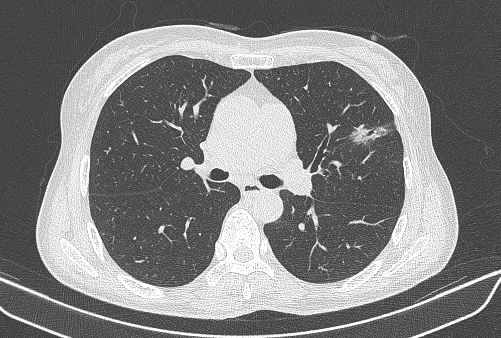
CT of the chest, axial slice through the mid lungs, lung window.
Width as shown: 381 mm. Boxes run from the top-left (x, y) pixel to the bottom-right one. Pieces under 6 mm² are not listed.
FINDINGS: Mass in the mid left lung, surrounded by aerated lung, about 3.0 x 1.9 cm in this plane. Its bounding box is (348, 126) to (386, 148).
IMPRESSION: Primary lung cancer should be considered.